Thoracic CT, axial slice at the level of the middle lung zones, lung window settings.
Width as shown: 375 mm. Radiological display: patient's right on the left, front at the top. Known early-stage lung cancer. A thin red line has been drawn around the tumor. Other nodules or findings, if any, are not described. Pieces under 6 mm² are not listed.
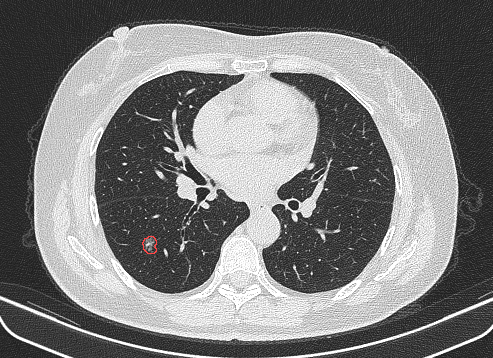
This slice shows a nodule in the mid right lung, surrounded by aerated lung, posteriorly, about 13 x 11 mm. This is the known early-stage lung cancer.